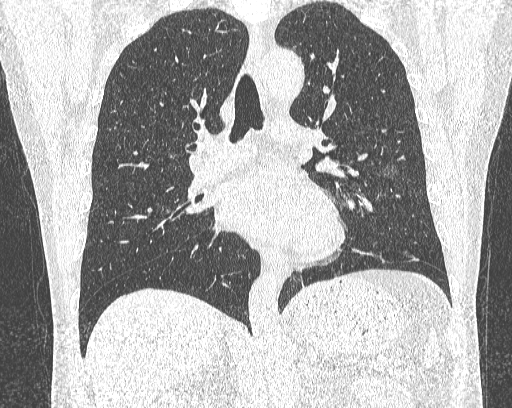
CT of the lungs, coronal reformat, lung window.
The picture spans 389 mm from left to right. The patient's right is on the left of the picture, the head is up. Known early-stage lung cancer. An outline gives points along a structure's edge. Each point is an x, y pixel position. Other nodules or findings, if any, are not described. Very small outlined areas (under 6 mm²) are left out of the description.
This plane shows a ground-glass nodule in the mid left lung, surrounded by aerated lung, about 15 x 11 mm. Its outline runs through (390, 166) (394, 167) (396, 174) (395, 177) (386, 179) (378, 173) (378, 171) (382, 167). In keeping with the known early-stage lung cancer.